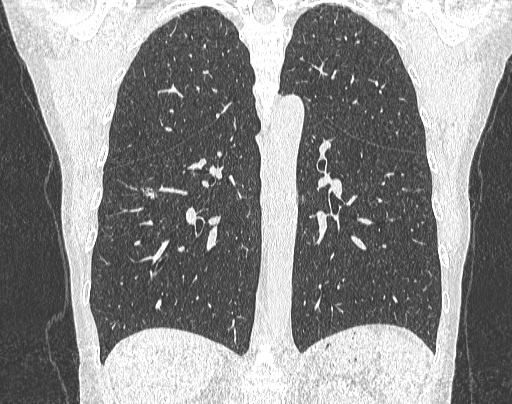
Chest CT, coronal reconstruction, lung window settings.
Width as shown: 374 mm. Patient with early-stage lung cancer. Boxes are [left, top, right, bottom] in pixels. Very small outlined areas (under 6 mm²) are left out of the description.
Findings: A nodule is seen within the mid right lung, with aerated lung around it; it measures about 18 x 17 mm here. It lies within [143, 185, 161, 202].
IMPRESSION: This is the known early-stage lung cancer.